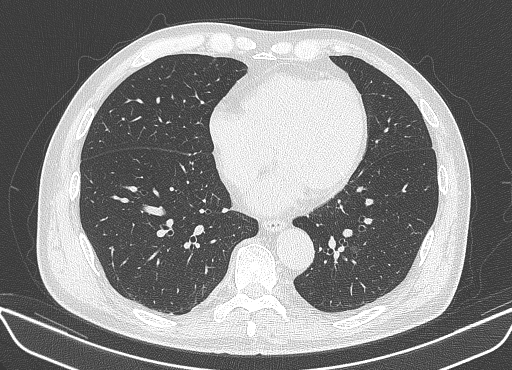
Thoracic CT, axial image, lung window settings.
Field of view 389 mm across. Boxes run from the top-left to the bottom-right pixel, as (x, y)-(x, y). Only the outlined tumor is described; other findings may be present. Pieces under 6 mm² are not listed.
A nodule is seen within the lower left lung, with aerated lung around it, toward the back; it measures about 12 x 7 mm here. Position: (347, 247)-(361, 255). Primary lung cancer should be considered.